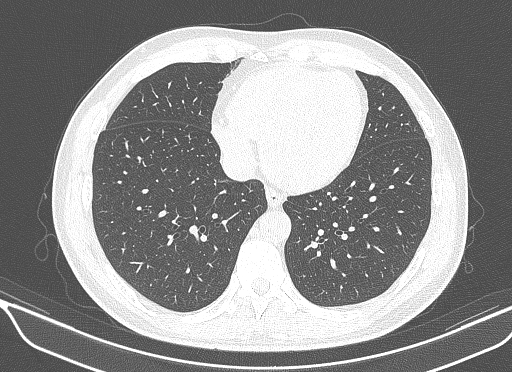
CT of the chest, axial slice through the lower lungs, lung window.
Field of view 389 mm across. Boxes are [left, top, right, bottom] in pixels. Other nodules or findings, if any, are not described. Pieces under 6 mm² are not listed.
Nodule in the lower left lung, surrounded by aerated lung, toward the back, about 9 by 7 mm in this plane. The tumor is larger on the slices below. Position: [375, 247, 386, 254].